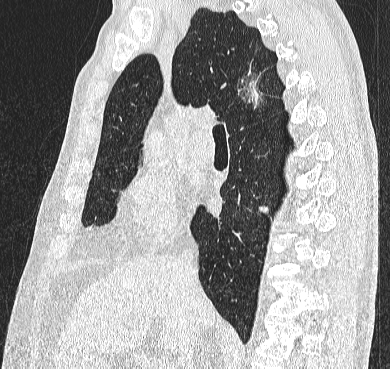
CT of the lungs, sagittal reformat through the right lung, lung window settings.
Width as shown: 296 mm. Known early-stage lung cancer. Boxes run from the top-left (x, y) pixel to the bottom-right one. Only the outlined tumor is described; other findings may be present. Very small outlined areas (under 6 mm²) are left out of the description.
Nodule within the upper right lung, toward the back, about 3.1 x 2.4 cm in this plane. It lies within (237, 68) to (266, 107). This is the known early-stage lung cancer.